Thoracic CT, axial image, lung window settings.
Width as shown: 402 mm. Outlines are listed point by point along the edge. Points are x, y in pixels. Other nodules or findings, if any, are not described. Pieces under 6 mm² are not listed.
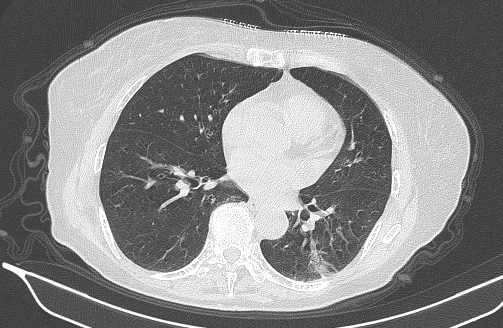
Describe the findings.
There is a nodule within the left lung, with aerated lung around it, posteriorly, measuring about 22 by 16 mm on this slice. Concerning for primary lung cancer.
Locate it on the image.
Its outline runs through (313, 248) (317, 248) (318, 250) (323, 250) (324, 252) (323, 257) (326, 262) (327, 268) (323, 272) (314, 270) (309, 265) (308, 258) (309, 254) (313, 252) (312, 251).